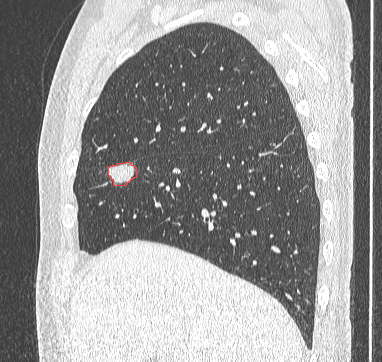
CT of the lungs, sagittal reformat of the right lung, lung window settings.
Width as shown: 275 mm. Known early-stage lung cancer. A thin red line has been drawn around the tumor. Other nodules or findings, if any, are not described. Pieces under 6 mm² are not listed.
Findings: Solid nodule within the mid right lung, with aerated lung around it, anteriorly, about 20 by 18 mm in this plane.
IMPRESSION: In keeping with the known early-stage lung cancer.